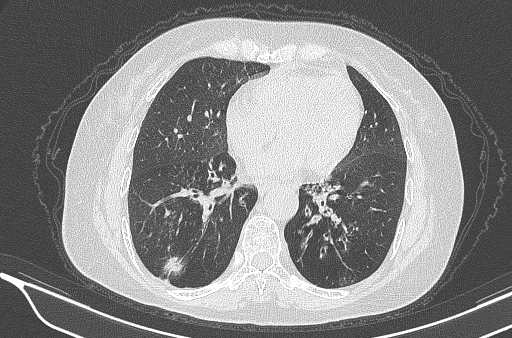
Chest CT, transverse slice at the level of the lower lung zones, lung window settings.
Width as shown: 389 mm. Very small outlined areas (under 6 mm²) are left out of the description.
On this image: This slice shows a nodule in the lower right lung, surrounded by aerated lung, toward the back, about 20 x 16 mm.
Impression: Concerning for primary lung cancer.